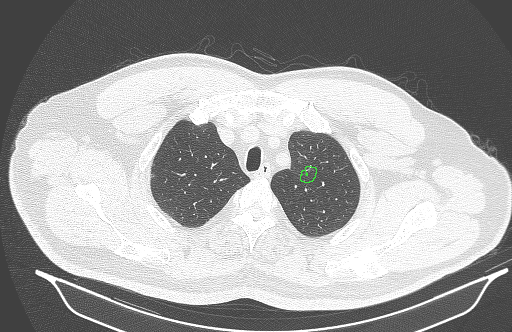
CT of the chest, transverse slice at the level of the upper lung zones, lung window (level -650, width 1500 HU).
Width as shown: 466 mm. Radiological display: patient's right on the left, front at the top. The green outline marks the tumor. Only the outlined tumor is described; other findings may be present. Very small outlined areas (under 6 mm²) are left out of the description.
{"findings": "This slice shows a nodule within the upper left lung, with aerated lung around it, about 1.7 x 1.3 cm. This slice lies near the lower end of the tumor."}